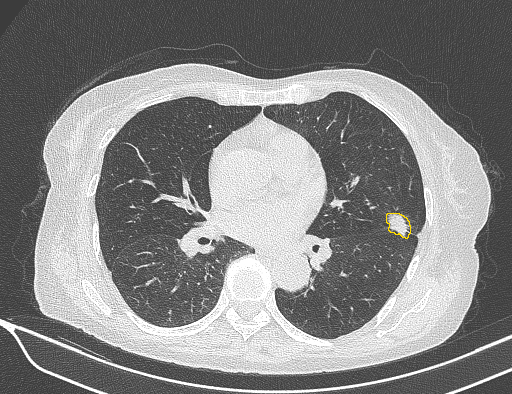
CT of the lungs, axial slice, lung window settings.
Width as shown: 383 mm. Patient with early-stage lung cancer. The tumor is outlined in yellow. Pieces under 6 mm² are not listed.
Description: A solid nodule is seen within the mid left lung, with aerated lung around it; it measures about 23 x 15 mm here.
Conclusion: In keeping with the known early-stage lung cancer.